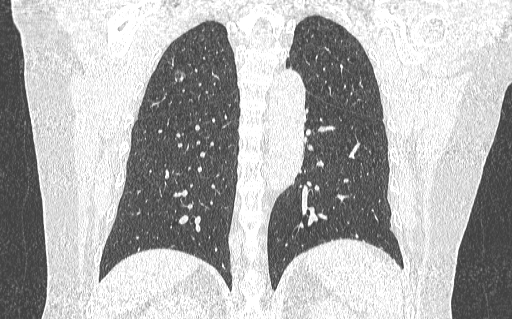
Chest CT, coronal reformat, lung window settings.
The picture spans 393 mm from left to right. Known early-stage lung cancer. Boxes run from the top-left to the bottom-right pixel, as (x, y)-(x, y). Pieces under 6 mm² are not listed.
Nodule within the upper right lung, with aerated lung around it, about 12 x 10 mm in this plane. Its bounding box is (173, 68)-(185, 82). In keeping with the known early-stage lung cancer.